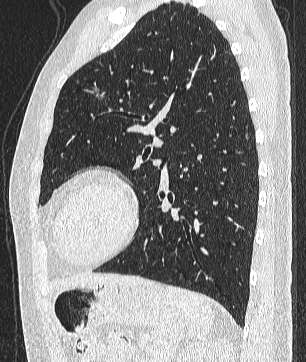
CT of the chest, sagittal reformat through the left lung, lung window (level -500, width 1400 HU).
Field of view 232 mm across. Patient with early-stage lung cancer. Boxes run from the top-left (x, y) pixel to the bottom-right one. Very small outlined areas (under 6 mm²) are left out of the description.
Findings: A nodule is seen within the upper left lung, with aerated lung around it, anteriorly; it measures about 14 by 9 mm here. It lies within (90, 86) to (103, 102).
Impression: In keeping with the known early-stage lung cancer.